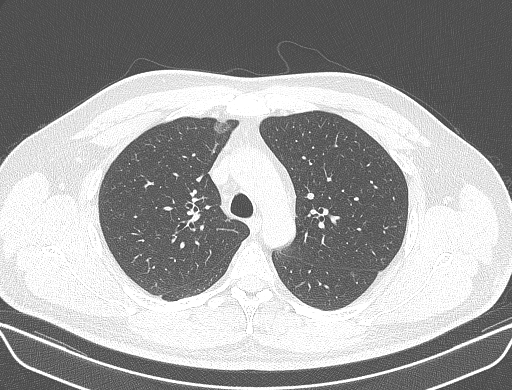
Chest CT, axial image, lung window.
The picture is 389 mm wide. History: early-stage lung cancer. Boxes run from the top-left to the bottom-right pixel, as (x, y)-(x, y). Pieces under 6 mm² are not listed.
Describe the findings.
This slice shows a nodule in the upper right lung, toward the front, about 14 by 11 mm. In keeping with the known early-stage lung cancer.
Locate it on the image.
It lies within (212, 120)-(229, 133).